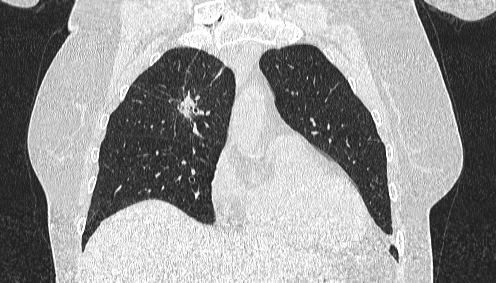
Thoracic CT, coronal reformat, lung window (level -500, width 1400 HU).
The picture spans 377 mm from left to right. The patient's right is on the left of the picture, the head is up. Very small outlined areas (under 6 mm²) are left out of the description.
A solid nodule is seen in the mid right lung; it measures about 2.3 x 2.2 cm here. Primary lung cancer should be considered.